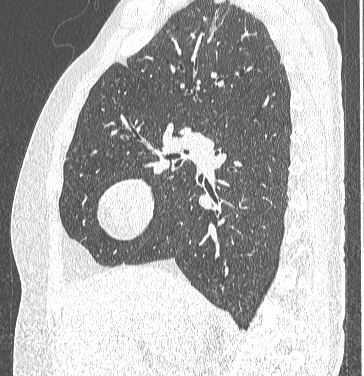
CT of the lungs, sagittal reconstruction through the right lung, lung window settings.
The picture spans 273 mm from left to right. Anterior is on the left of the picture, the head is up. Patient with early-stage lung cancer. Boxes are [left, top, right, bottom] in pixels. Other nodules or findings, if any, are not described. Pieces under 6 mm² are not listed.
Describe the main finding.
The outlined tumor is cut in three separate parts on this plane. The tumor lies within the upper right lung, with aerated lung around it. Part 1 measures about 18 by 7 mm. Part 2 measures about 9 x 3 mm. Part 3 measures about 4 x 4 mm. This plane passes near the tumor's edge.
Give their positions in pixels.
Part 1. Location on the image: [209, 17, 218, 40]. Part 2. Position: [219, 9, 222, 20]. Part 3. Its bounding box is [223, 3, 226, 6].